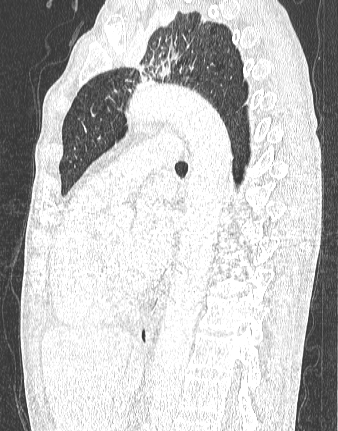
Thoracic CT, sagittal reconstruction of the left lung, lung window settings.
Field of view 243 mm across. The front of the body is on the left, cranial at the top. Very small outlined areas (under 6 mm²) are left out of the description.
On this image: This plane shows a mass in the upper left lung, about 32 by 20 mm. Only the margin of the tumor lies in this plane.